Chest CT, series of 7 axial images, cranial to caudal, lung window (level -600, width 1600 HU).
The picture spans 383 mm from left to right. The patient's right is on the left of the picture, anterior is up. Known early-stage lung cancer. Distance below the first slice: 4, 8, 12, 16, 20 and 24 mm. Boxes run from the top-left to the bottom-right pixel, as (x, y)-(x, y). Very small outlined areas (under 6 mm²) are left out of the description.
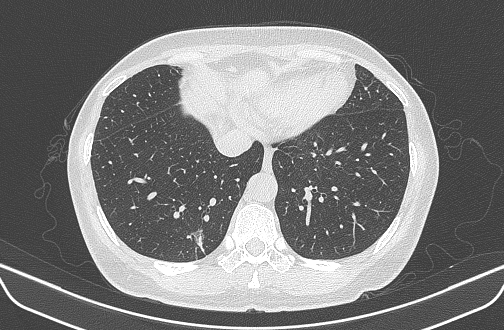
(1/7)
Nodule within the lower right lung, with aerated lung around it, posteriorly, about 16 x 10 mm in this plane. This slice lies near the upper end of the tumor. Location on the image: (191, 227)-(204, 247).
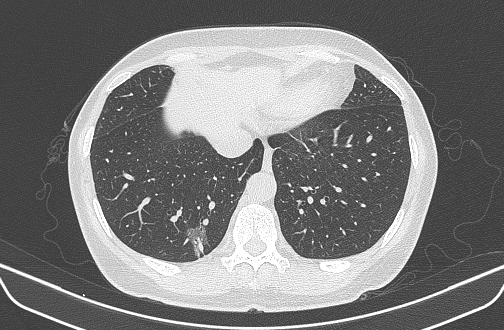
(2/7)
Nodule in the lower right lung, posteriorly, about 25 x 19 mm in this plane. It lies within (185, 223)-(208, 255).
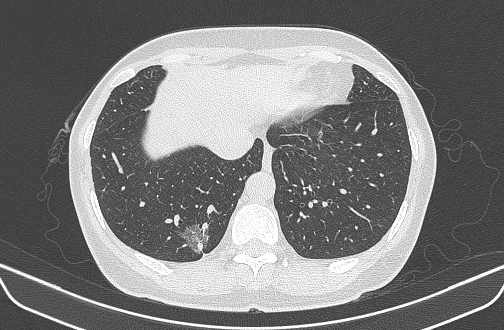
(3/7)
It measures about 28 x 26 mm on this slice. Location on the image: (179, 221)-(211, 255).
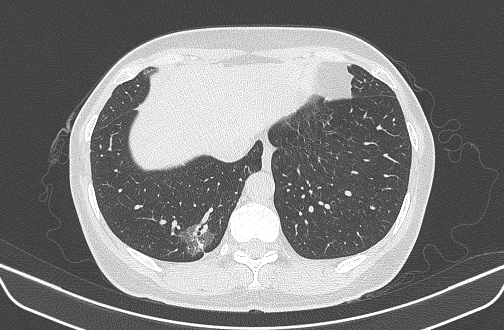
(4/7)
At this level it is about 28 by 26 mm. Its bounding box is (180, 223)-(215, 254).
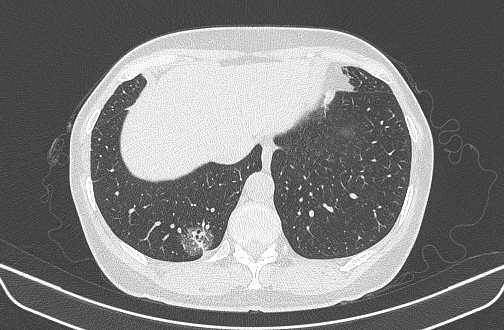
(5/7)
The nodule measures about 25 x 24 mm here. Location on the image: (180, 225)-(212, 255).
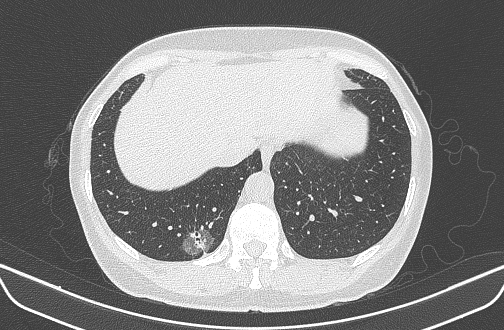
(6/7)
It measures about 2.5 x 2.1 cm on this slice. Location on the image: (183, 230)-(211, 255).
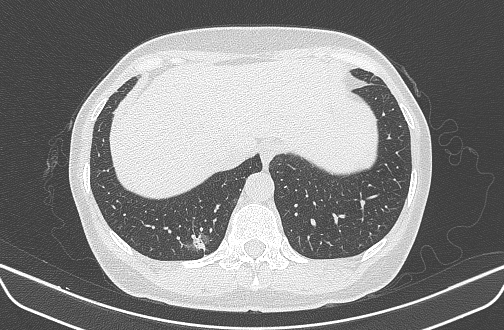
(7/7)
It measures about 1.8 x 1.3 cm on this slice. Location on the image: (187, 234)-(209, 251).
IMPRESSION: The nodule measures 2.8 x 2.6 cm at its widest and spans 33 mm craniocaudally. In keeping with the known early-stage lung cancer.